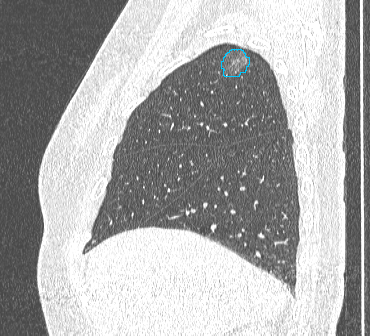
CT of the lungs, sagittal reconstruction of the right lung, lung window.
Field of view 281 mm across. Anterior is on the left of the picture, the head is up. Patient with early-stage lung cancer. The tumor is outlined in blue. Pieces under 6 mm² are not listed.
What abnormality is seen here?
Pure ground-glass nodule in the upper right lung, surrounded by aerated lung, about 23 by 19 mm in this plane. This is the known early-stage lung cancer.